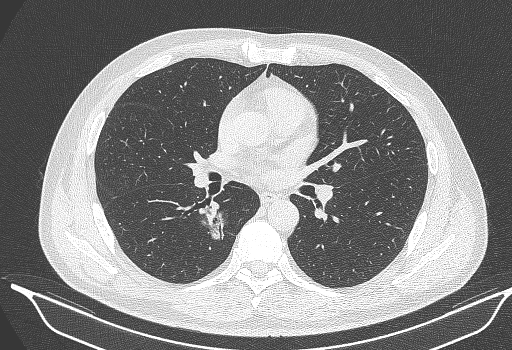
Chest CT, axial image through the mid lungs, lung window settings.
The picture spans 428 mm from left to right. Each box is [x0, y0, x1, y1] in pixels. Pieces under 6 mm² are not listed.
- Findings: This slice shows a nodule in the mid right lung, posteriorly, about 28 by 24 mm.
- Position: It lies within [199, 210, 226, 241].
- Impression: Primary lung cancer should be considered.